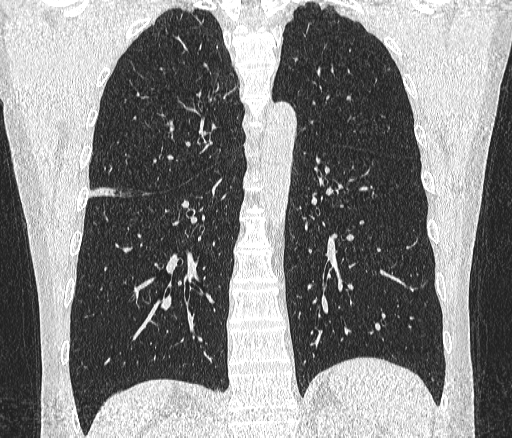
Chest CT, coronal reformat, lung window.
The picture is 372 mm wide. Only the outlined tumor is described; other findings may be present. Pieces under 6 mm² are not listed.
FINDINGS: There is a nodule within the mid right lung, measuring about 21 by 10 mm on this plane.
Conclusion: Primary lung cancer should be considered.